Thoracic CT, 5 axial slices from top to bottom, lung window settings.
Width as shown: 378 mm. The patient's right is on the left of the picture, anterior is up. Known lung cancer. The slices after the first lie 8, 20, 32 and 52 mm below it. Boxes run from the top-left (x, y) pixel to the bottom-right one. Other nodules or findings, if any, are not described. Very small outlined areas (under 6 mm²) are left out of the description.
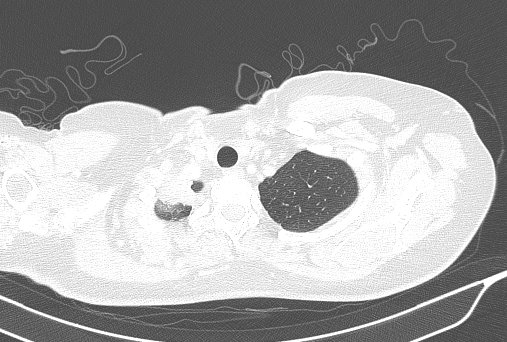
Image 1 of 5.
This slice shows a lesion within the upper right lung, about 2.9 x 2.2 cm. This slice lies near the upper end of the tumor.
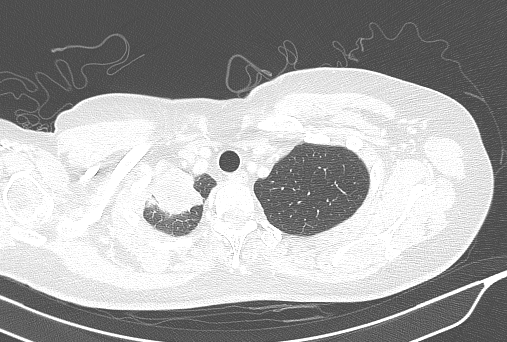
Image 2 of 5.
It measures about 44 x 37 mm on this slice.
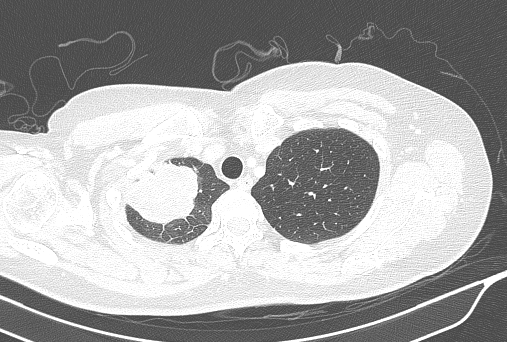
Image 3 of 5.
A solid mass is seen in the upper right lung; it measures about 59 x 44 mm here.
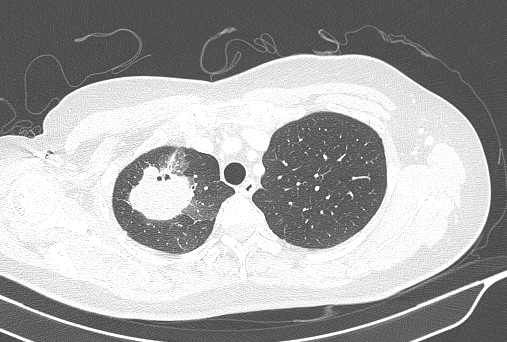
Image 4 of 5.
This slice shows a solid mass within the upper right lung, with aerated lung around it, about 53 by 42 mm.
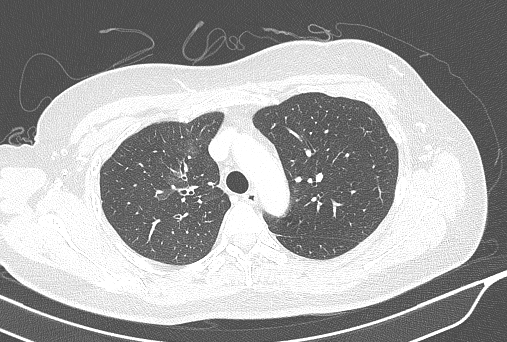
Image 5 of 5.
The lesion measures about 9 x 9 mm here. This slice lies near the lower end of the tumor. It lies within (160, 191) to (171, 202).
IMPRESSION: The solid mass measures 5.9 x 4.4 cm at its widest and spans 57 mm craniocaudally. In keeping with the known lung cancer.